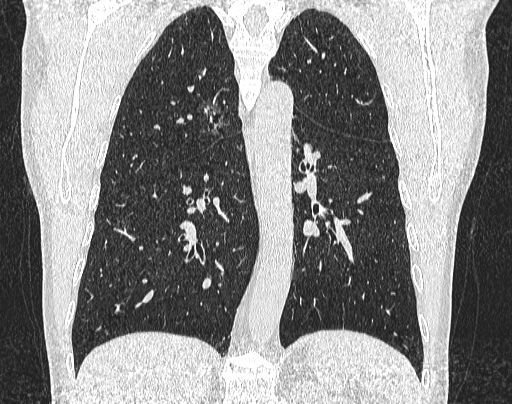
Chest CT, coronal reformatted image, lung window.
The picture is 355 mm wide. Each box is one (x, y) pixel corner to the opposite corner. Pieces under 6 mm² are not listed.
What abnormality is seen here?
There is a nodule within the right lung, measuring about 2.5 x 2.2 cm on this plane. Concerning for primary lung cancer.
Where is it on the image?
Location on the image: (198, 100) to (229, 133).